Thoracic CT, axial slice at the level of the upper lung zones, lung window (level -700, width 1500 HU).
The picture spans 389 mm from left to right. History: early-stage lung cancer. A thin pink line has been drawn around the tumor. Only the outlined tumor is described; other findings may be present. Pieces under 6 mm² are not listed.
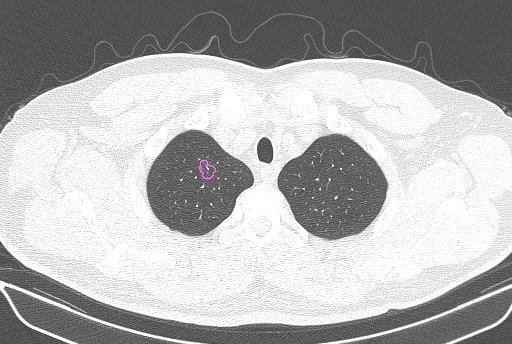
Findings: Nodule in the upper right lung, surrounded by aerated lung, about 14 x 10 mm in this plane.
Conclusion: In keeping with the known early-stage lung cancer.